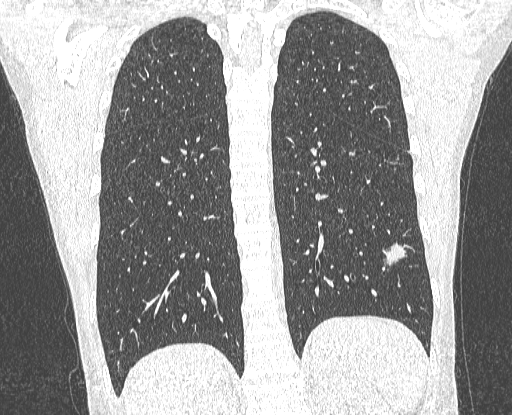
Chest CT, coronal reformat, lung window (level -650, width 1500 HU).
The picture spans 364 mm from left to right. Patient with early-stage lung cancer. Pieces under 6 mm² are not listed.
A solid nodule is seen in the lower left lung, surrounded by aerated lung; it measures about 20 x 14 mm here. In keeping with the known early-stage lung cancer.